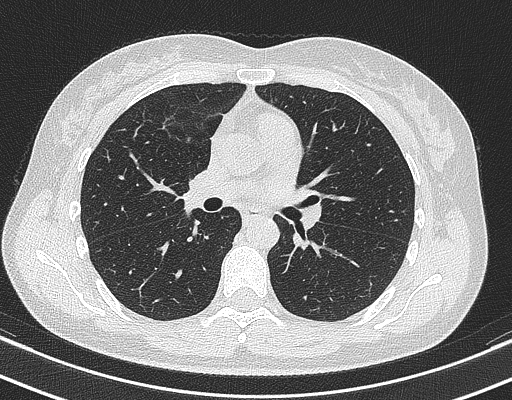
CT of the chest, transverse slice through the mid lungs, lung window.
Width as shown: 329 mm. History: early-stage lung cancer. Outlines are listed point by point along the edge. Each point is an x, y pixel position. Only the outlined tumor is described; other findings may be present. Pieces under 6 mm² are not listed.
On this image: This slice shows a nodule within the mid right lung, with aerated lung around it, anteriorly, about 8 x 5 mm. The tumor is larger on the slices below. Its edge follows (164, 128) (168, 128) (170, 131) (172, 131) (173, 135) (169, 136) (167, 133) (164, 133).